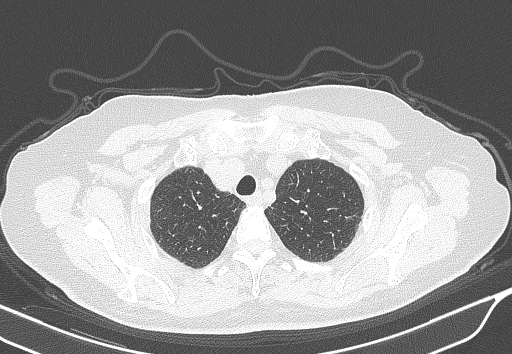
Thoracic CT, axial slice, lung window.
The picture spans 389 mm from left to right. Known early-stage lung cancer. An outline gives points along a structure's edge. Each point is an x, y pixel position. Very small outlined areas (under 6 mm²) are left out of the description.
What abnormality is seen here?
There is a nodule in the upper left lung, surrounded by aerated lung, measuring about 8 x 7 mm on this slice. This slice lies near the upper end of the tumor.
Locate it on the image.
Its edge follows 349,213 352,213 354,217 350,221 347,221 345,217.